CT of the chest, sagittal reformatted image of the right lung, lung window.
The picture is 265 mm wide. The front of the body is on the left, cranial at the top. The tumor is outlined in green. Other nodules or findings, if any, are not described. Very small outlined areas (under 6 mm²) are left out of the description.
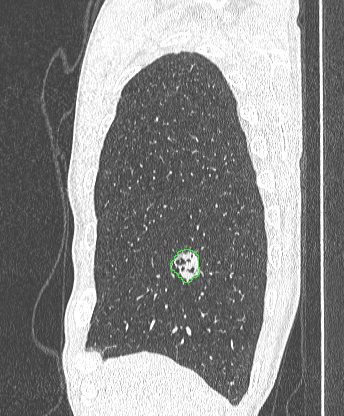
On this image: A lesion is seen within the lower right lung, with aerated lung around it; it measures about 2.5 x 2.2 cm here.
Impression: Suspicious for primary lung cancer.